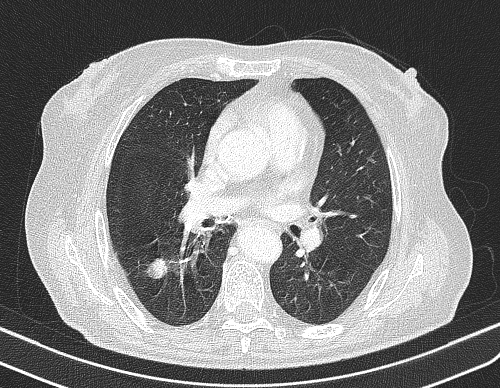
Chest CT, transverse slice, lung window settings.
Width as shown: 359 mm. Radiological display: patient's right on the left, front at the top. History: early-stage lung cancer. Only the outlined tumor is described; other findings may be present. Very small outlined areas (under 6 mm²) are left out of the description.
A solid nodule is seen in the mid right lung, surrounded by aerated lung, posteriorly; it measures about 1.8 x 1.6 cm here. In keeping with the known early-stage lung cancer.